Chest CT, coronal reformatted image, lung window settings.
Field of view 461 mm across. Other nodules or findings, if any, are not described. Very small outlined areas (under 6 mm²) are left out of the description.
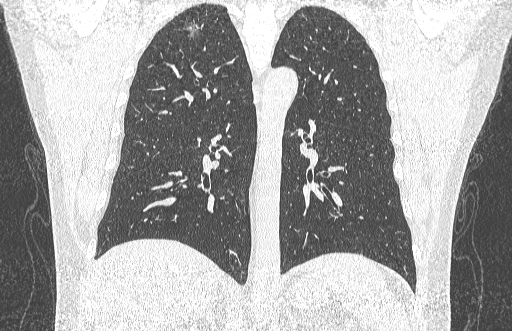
FINDINGS: Pure ground-glass nodule within the upper right lung, with aerated lung around it, about 2.1 x 1.9 cm in this plane.
Summary: Primary lung cancer should be considered.